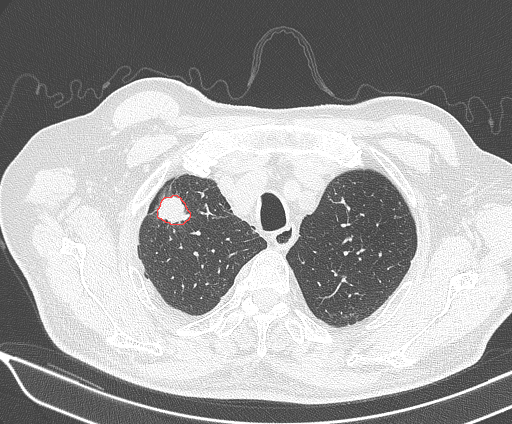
Thoracic CT, axial image through the upper lungs, lung window (level -650, width 1500 HU).
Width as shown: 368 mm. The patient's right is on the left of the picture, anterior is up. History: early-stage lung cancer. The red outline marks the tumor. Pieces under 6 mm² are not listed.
There is a solid nodule in the upper right lung, surrounded by aerated lung, toward the front, measuring about 2.3 x 2.0 cm on this slice. In keeping with the known early-stage lung cancer.